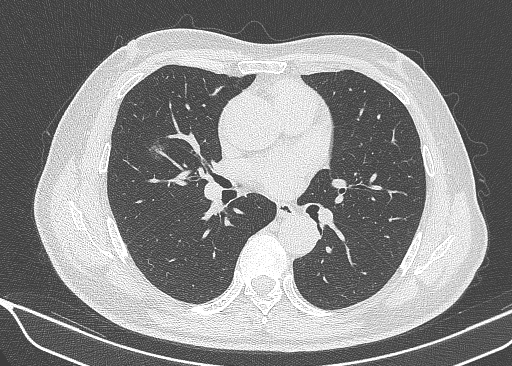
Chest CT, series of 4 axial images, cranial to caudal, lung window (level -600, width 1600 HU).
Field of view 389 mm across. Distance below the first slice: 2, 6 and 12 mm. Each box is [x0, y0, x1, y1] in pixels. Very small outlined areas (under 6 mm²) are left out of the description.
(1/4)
A ground-glass nodule is seen within the mid right lung, with aerated lung around it; it measures about 16 by 14 mm here. Position: [150, 141, 167, 160].
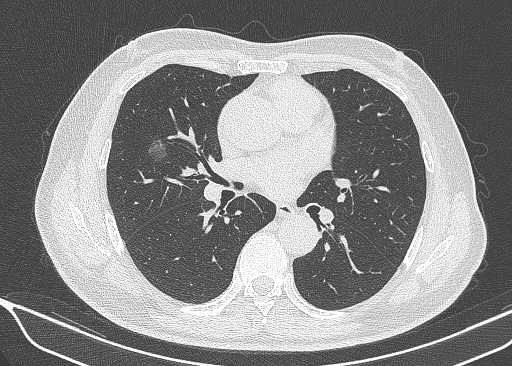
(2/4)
The pure ground-glass nodule measures about 1.7 x 1.6 cm here. Its bounding box is [149, 140, 169, 161].
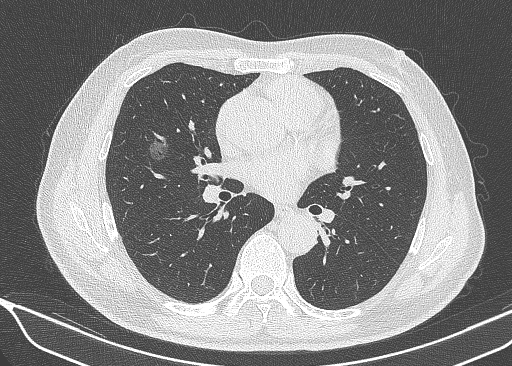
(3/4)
The ground-glass nodule measures about 18 x 16 mm here. It lies within [149, 140, 168, 160].
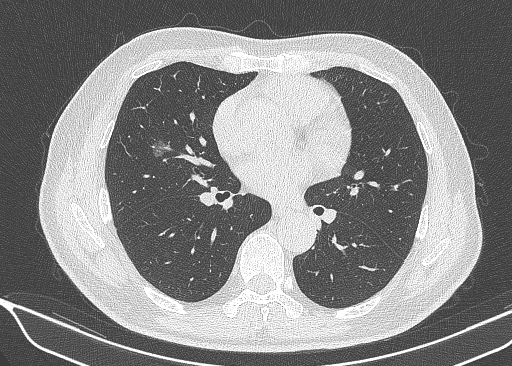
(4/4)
The ground-glass nodule measures about 1.6 x 1.4 cm here. Location on the image: [151, 140, 169, 158].
Summary: Ground-glass nodule measuring 18 by 16 mm on its widest slice and 20 mm from top to bottom, volume about 2.6 mL. Concerning for primary lung cancer.